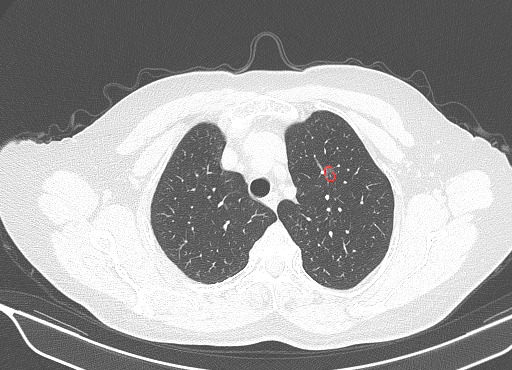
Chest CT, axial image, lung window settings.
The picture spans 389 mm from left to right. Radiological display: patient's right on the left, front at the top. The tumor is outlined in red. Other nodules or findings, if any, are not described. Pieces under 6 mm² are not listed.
There is a nodule within the upper left lung, with aerated lung around it, measuring about 11 by 6 mm on this slice. This slice lies near the lower end of the tumor.